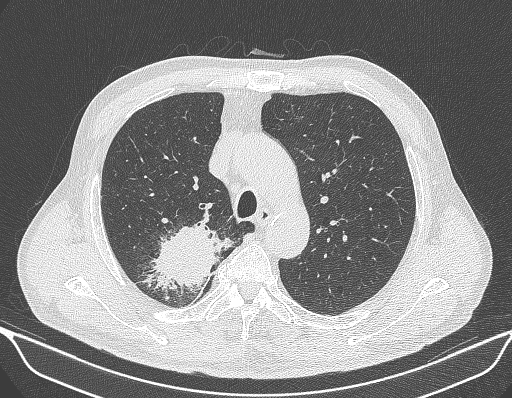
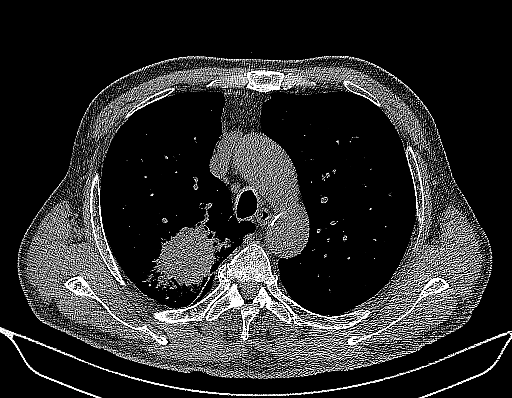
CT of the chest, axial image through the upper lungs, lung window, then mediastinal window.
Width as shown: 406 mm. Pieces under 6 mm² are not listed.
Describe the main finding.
This slice shows a solid mass in the upper right lung, toward the back, about 66 x 47 mm. Concerning for primary lung cancer.
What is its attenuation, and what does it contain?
It has a median CT number of about 25 HU.